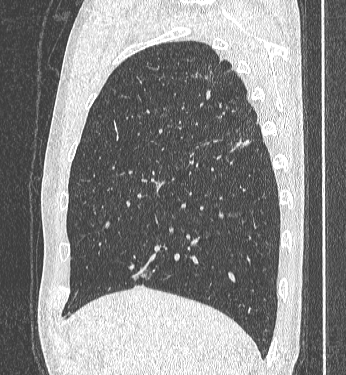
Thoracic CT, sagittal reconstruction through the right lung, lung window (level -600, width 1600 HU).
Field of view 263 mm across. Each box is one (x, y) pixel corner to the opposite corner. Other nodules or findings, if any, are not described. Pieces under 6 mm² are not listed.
A nodule is seen within the lower right lung, with aerated lung around it; it measures about 15 by 13 mm here. Location on the image: (133, 267) to (151, 282). Concerning for primary lung cancer.